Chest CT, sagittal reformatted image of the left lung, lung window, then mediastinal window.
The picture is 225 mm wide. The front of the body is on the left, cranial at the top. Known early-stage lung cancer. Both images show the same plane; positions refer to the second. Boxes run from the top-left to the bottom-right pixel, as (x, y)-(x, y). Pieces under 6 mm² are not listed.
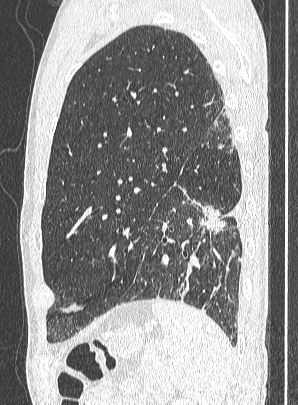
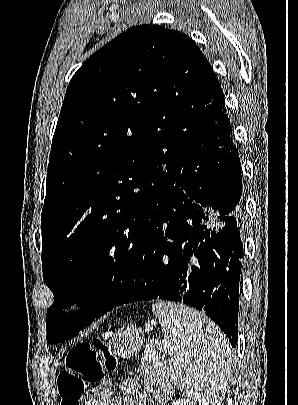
A lesion is seen in the left lung, surrounded by aerated lung, posteriorly; it measures about 2.5 x 2.3 cm here. Its bounding box is (199, 207)-(227, 231). This is the known early-stage lung cancer.